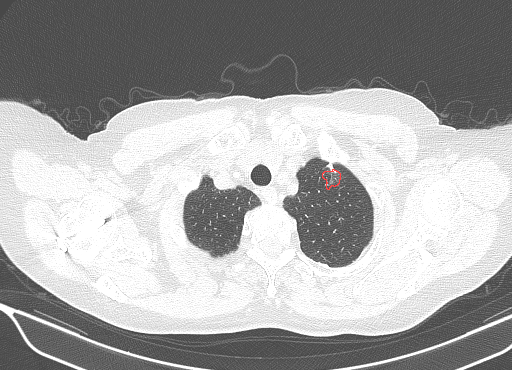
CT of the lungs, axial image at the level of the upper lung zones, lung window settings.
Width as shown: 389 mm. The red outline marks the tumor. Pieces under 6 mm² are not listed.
There is a nodule within the upper left lung, with aerated lung around it, anteriorly, measuring about 15 x 13 mm on this slice. Concerning for primary lung cancer.